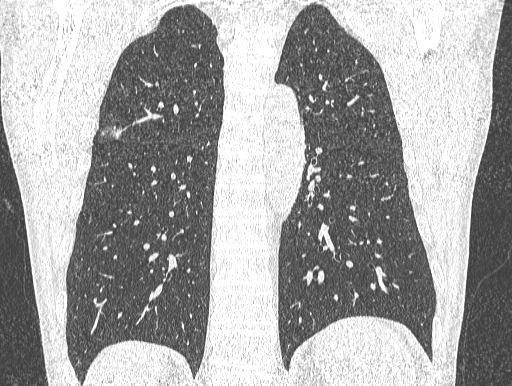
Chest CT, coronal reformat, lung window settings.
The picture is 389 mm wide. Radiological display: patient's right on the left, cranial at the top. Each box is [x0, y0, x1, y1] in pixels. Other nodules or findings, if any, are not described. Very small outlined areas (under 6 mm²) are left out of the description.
Findings: This plane shows a nodule within the right lung, with aerated lung around it, about 1.8 x 1.6 cm. It lies within [101, 125, 121, 140].
Impression: Suspicious for primary lung cancer.